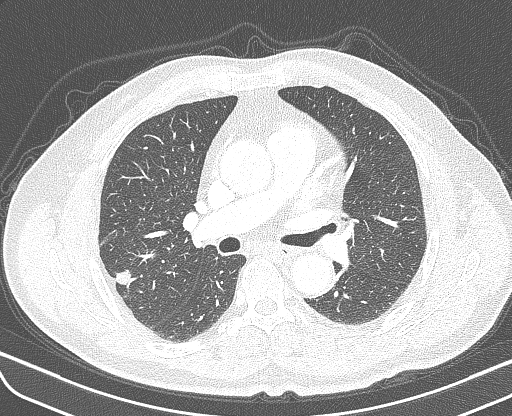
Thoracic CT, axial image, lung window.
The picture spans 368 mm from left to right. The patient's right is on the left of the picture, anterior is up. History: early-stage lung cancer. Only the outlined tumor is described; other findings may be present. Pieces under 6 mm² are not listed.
This slice shows a solid nodule within the mid right lung, posteriorly, about 1.6 x 1.3 cm. This is the known early-stage lung cancer.